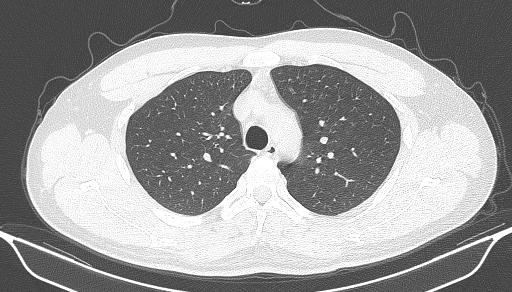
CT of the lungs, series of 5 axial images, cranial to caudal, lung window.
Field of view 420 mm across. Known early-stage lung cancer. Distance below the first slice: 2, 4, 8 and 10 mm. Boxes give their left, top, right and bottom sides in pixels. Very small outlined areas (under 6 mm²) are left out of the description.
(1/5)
This slice shows a nodule in the right lung, surrounded by aerated lung, about 8 by 7 mm. This slice lies near the upper end of the tumor. Location on the image: left=199, top=155, right=206, bottom=163.
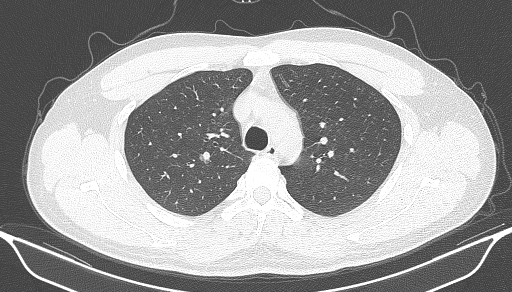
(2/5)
The nodule measures about 12 x 8 mm here. Its bounding box is left=199, top=154, right=211, bottom=164.
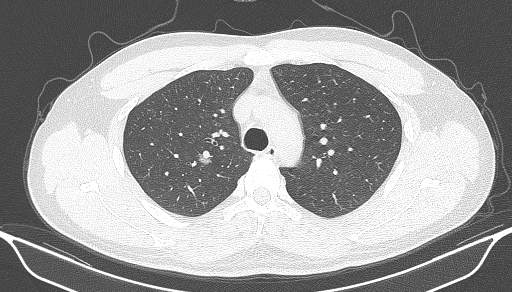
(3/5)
The nodule measures about 13 by 10 mm here. It lies within left=197, top=153, right=212, bottom=165.
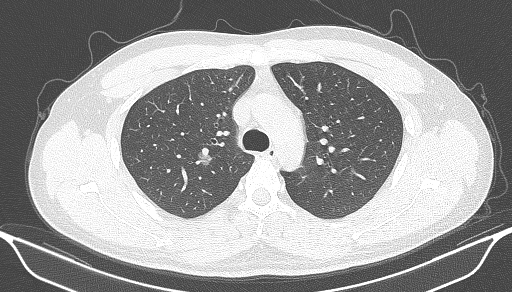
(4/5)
At this level it is about 14 by 13 mm. It lies within left=197, top=151, right=212, bottom=166.
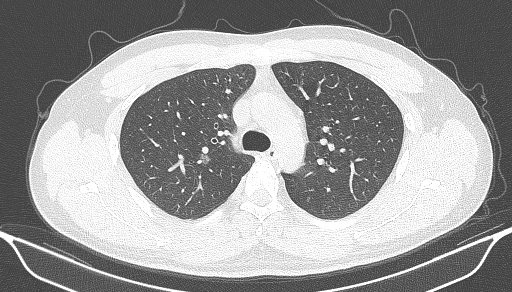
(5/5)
The nodule measures about 11 x 9 mm here. Location on the image: left=198, top=153, right=210, bottom=163.
Conclusion: Nodule measuring 14 x 13 mm on its widest slice and 17 mm from top to bottom, volume about 1.1 mL. This is the known early-stage lung cancer.